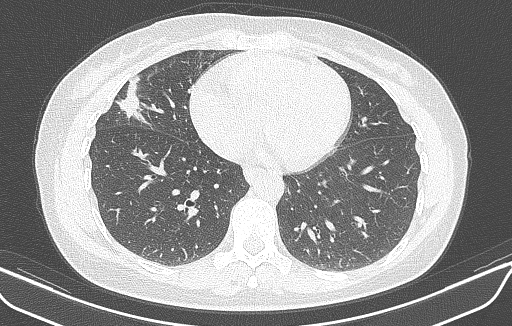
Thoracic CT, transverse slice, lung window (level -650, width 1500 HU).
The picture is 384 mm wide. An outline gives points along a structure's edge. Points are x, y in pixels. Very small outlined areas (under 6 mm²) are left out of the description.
On this image: There is a solid nodule in the lower right lung, toward the front, measuring about 22 x 16 mm on this slice. Outline: 130,88 136,92 136,99 140,101 138,103 137,110 135,113 132,116 131,115 126,116 124,114 124,111 120,108 119,104 122,96 125,93 124,91.
Conclusion: Concerning for primary lung cancer.